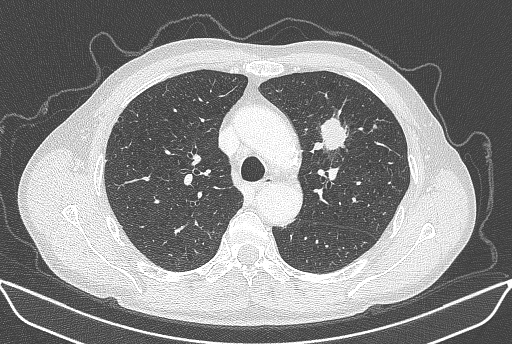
Chest CT, axial slice, lung window settings.
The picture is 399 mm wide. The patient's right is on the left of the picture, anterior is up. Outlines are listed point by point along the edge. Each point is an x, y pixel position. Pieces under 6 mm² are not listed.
FINDINGS: A solid nodule is seen in the left lung, surrounded by aerated lung; it measures about 24 x 20 mm here. Outline: 328,119 329,120 333,119 338,121 340,123 339,124 340,127 345,130 345,134 347,137 346,140 344,140 342,144 340,144 337,148 333,149 325,147 323,141 324,136 321,133 322,129 321,126 322,124 327,122.
Impression: Primary lung cancer should be considered.